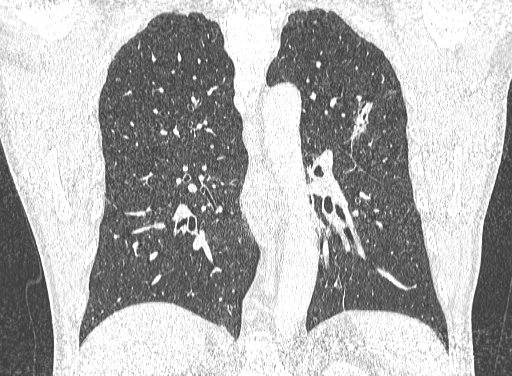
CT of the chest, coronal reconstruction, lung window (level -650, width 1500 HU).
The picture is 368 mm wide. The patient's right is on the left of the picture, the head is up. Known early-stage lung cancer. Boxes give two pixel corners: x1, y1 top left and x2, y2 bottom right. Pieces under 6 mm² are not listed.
FINDINGS: Nodule within the left lung, with aerated lung around it, about 32 x 13 mm in this plane. It lies within x1=352 y1=100 x2=372 y2=140.
Impression: In keeping with the known early-stage lung cancer.